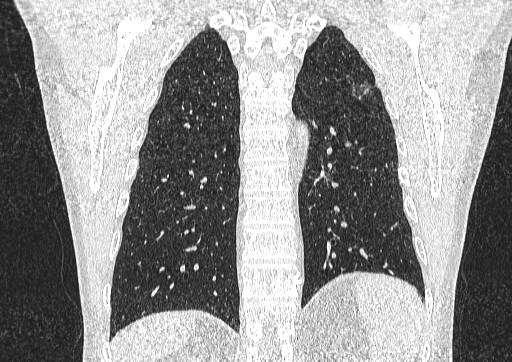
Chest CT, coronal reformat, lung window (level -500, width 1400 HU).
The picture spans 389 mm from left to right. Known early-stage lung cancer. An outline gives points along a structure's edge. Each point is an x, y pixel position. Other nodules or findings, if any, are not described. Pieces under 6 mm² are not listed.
{"findings": "A nodule is seen in the upper left lung, surrounded by aerated lung; it measures about 18 by 14 mm here.", "position": "Its edge follows 364,83 371,83 372,91 368,92 365,95 361,93 360,96 358,97 358,102 358,99 355,98 355,93 353,91 353,88 356,84 358,86 359,84.", "impression": "In keeping with the known early-stage lung cancer."}